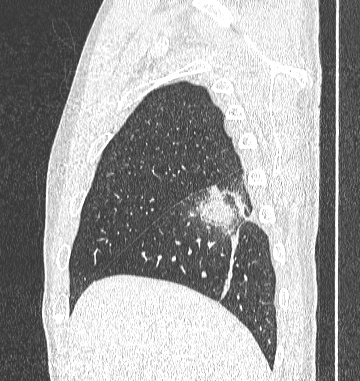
CT of the lungs, sagittal reconstruction through the right lung, lung window settings.
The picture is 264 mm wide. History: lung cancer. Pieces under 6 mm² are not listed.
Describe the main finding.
Mass in the right lung, about 36 by 27 mm in this plane. This is the known lung cancer.